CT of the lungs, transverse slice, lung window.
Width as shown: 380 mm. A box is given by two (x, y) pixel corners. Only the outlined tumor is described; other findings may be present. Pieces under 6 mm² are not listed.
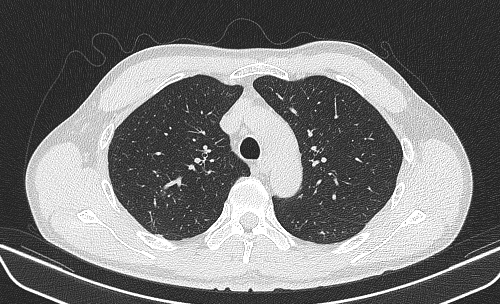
On this image: There is a nodule within the upper right lung, with aerated lung around it, measuring about 8 by 6 mm on this slice. Position: (160, 186)-(167, 196).
Summary: Concerning for primary lung cancer.